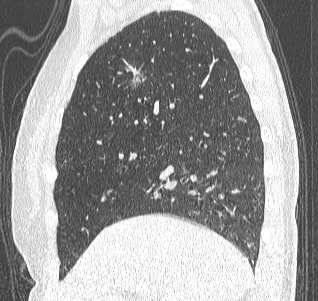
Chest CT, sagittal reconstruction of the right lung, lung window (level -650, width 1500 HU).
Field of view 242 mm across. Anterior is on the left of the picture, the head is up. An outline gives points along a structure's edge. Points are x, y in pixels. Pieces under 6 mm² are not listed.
A nodule is seen in the upper right lung, surrounded by aerated lung; it measures about 21 x 14 mm here. Its outline runs through 132,63 135,63 135,65 138,67 139,73 143,74 146,78 146,81 145,82 141,81 136,89 130,82 130,80 133,78 133,72 132,71 131,73 130,71 128,70 127,71 127,66 130,66. Suspicious for primary lung cancer.